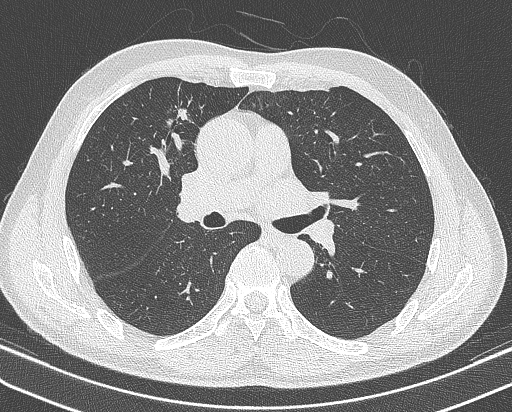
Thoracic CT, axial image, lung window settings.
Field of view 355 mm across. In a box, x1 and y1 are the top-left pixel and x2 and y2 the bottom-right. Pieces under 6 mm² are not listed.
Lesion within the mid right lung, with aerated lung around it, anteriorly, about 1.8 x 1.5 cm in this plane. This slice lies near the lower end of the tumor. It lies within x1=167 y1=108 x2=189 y2=127.